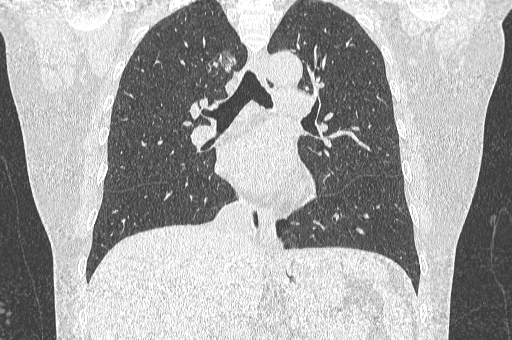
CT of the chest, coronal reconstruction, lung window settings.
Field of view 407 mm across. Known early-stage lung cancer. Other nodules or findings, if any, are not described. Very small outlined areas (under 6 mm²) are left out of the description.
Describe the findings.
A nodule is seen within the upper right lung; it measures about 18 x 14 mm here. This is the known early-stage lung cancer.